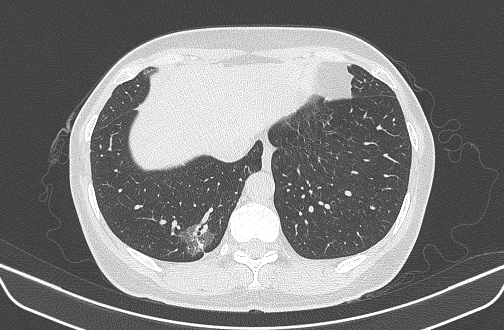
CT of the lungs, transverse slice at the level of the lower lung zones, lung window.
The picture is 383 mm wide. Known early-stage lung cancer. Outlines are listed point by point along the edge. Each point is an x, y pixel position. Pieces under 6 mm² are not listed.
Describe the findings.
Nodule within the lower right lung, posteriorly, about 28 x 26 mm in this plane. In keeping with the known early-stage lung cancer.
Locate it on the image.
Outline: 195,223 207,224 209,227 208,231 213,233 215,236 214,241 205,248 205,251 202,254 189,253 185,248 185,245 180,240 181,231.